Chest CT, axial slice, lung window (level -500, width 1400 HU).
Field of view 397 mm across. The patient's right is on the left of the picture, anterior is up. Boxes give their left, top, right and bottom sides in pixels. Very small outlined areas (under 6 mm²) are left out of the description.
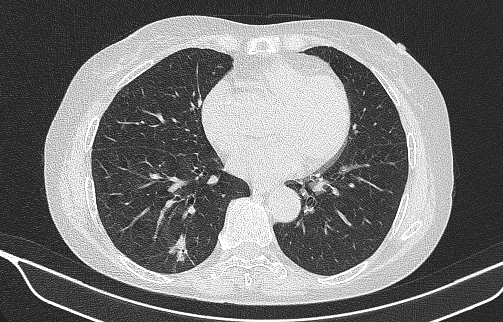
FINDINGS: A nodule is seen within the lower right lung, with aerated lung around it, toward the back; it measures about 20 x 17 mm here. Location on the image: left=169, top=236, right=188, bottom=259.
IMPRESSION: Concerning for primary lung cancer.